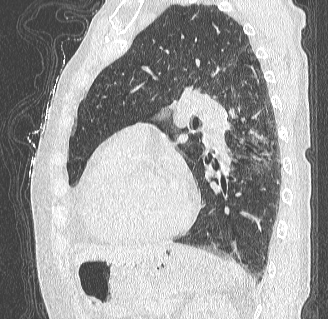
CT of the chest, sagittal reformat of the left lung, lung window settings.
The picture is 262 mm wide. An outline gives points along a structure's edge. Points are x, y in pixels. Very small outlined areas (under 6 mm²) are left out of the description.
Findings: There is a nodule within the left lung, with aerated lung around it, toward the back, measuring about 13 x 7 mm on this plane. This plane passes near the tumor's edge. Its edge follows (262, 156) (265, 156) (266, 160) (265, 162) (261, 163) (262, 169) (260, 171) (258, 160).